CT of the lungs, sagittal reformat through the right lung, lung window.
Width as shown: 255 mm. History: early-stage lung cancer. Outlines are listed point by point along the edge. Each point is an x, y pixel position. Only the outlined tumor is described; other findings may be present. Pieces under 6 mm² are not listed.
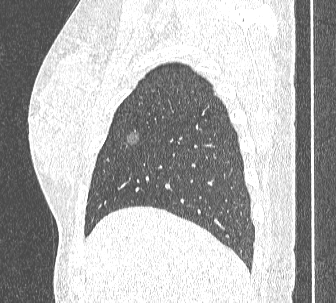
Description: This plane shows a nodule in the mid right lung, surrounded by aerated lung, anteriorly, about 14 by 11 mm. Its outline runs through 132,129 135,129 139,133 138,141 136,142 136,144 127,144 125,140 125,136.
Impression: This is the known early-stage lung cancer.